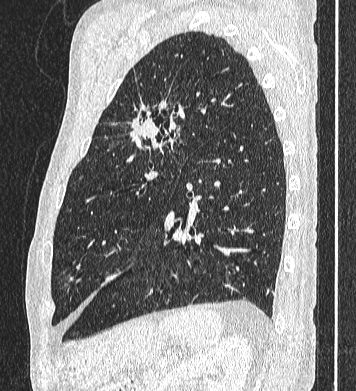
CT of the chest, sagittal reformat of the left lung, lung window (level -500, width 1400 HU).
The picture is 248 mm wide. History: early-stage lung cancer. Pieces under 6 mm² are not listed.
{"findings": "This plane shows a mass within the mid left lung, with aerated lung around it, about 43 by 36 mm.", "impression": "In keeping with the known early-stage lung cancer."}